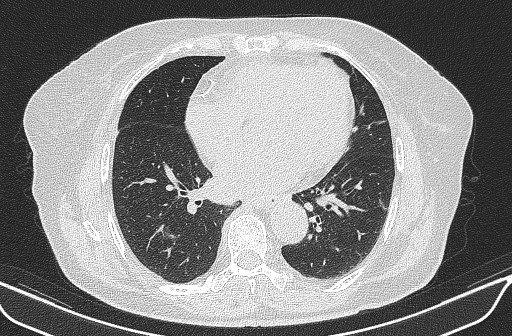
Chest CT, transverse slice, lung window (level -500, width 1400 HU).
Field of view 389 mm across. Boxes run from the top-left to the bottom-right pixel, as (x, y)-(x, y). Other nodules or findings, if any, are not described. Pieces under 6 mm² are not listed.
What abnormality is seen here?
There is a nodule within the lower right lung, with aerated lung around it, toward the back, measuring about 1.3 x 1.1 cm on this slice. Primary lung cancer should be considered.
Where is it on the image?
Its bounding box is (161, 228)-(176, 242).